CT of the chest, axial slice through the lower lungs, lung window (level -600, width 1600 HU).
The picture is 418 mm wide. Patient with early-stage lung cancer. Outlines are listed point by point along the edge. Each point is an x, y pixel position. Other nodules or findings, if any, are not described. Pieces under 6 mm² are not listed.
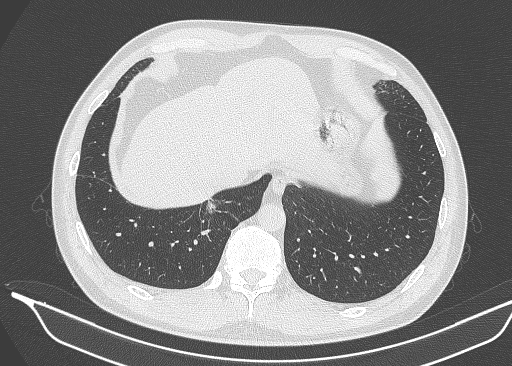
On this image: This slice shows a lesion in the lower right lung, about 15 by 11 mm. The tumor is larger on the slices above. Its edge follows 208,200 210,201 213,200 217,205 216,208 217,210 210,213 208,211 205,212 201,211 201,209 203,211 206,210 205,209 207,207 206,205 205,204 202,206 202,204 204,204.